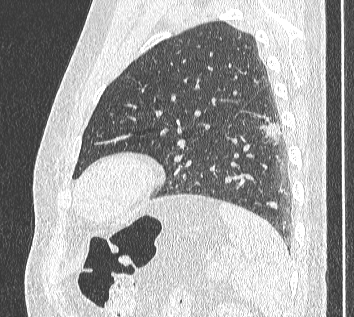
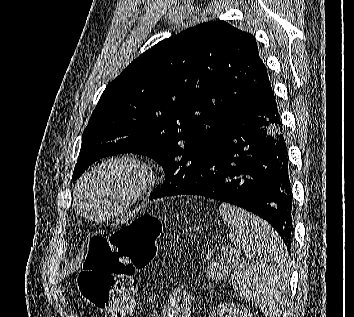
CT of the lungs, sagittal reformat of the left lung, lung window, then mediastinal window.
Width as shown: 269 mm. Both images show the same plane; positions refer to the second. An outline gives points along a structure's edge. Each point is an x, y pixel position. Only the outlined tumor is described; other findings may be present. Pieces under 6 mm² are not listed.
- Findings: A solid nodule is seen in the mid left lung, toward the back; it measures about 17 x 14 mm here.
- Position: Its outline runs through (268, 121) (280, 122) (281, 130) (280, 139) (277, 140) (270, 139) (264, 129) (264, 126).
- Impression: Primary lung cancer should be considered.